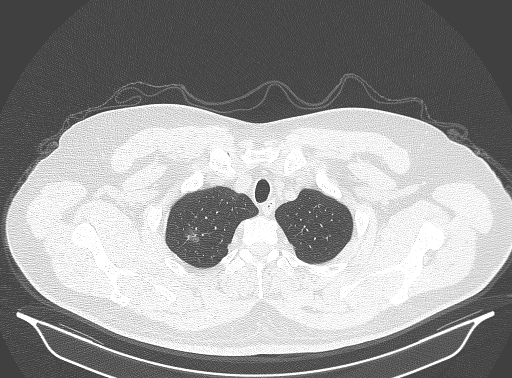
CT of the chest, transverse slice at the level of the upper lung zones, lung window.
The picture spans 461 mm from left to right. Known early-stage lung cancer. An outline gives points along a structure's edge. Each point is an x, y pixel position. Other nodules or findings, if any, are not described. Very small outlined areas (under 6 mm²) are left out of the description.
Description: A ground-glass nodule is seen in the upper right lung, surrounded by aerated lung; it measures about 2.0 x 1.6 cm here. Its edge follows 188,227 195,228 196,230 199,229 204,234 201,238 201,243 200,244 198,244 194,240 192,240 191,238 188,239 186,237 187,235 186,232 188,230.
Impression: This is the known early-stage lung cancer.